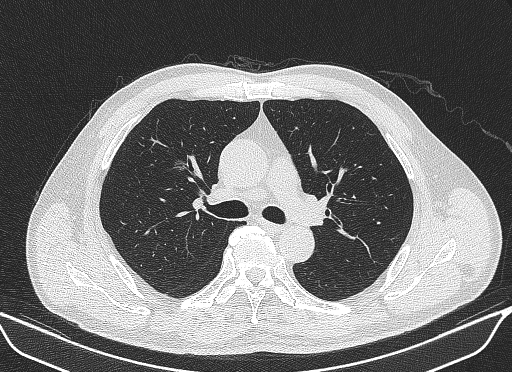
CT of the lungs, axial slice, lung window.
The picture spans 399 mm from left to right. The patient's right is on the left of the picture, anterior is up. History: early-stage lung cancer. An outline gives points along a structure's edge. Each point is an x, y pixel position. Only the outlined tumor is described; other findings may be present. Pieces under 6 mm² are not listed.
FINDINGS: There is a ground-glass nodule within the right lung, measuring about 1.6 x 1.2 cm on this slice. Outline: (180, 159) (184, 159) (186, 162) (193, 164) (192, 170) (189, 172) (186, 170) (178, 171) (177, 169) (174, 169) (173, 167) (176, 161).
Impression: This is the known early-stage lung cancer.